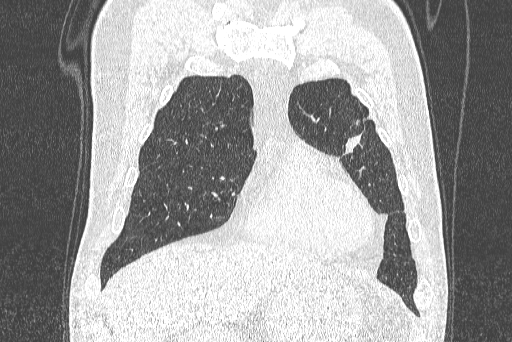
CT of the chest, coronal reconstruction, lung window (level -650, width 1500 HU).
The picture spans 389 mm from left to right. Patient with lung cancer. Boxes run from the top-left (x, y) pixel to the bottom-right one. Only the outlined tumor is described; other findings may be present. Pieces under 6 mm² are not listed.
FINDINGS: A nodule is seen in the mid left lung, surrounded by aerated lung; it measures about 1.8 x 1.0 cm here. Location on the image: (345, 134) to (361, 154).
Summary: In keeping with the known lung cancer.